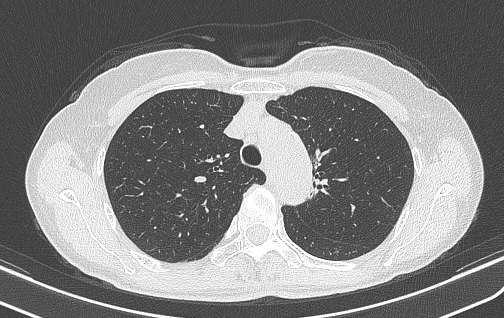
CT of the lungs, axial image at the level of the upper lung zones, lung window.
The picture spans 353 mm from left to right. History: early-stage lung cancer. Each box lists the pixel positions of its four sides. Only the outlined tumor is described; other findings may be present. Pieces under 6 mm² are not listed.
{"findings": "Two separate areas of tumor are outlined on this slice. The tumor lies within the upper left lung. Part 1 measures about 19 by 12 mm. Part 2 measures about 5 by 5 mm.", "position": "Part 1. Its bounding box is left=312, top=171, right=330, bottom=197. Part 2. Location on the image: left=314, top=163, right=319, bottom=168.", "impression": "This is the known early-stage lung cancer."}